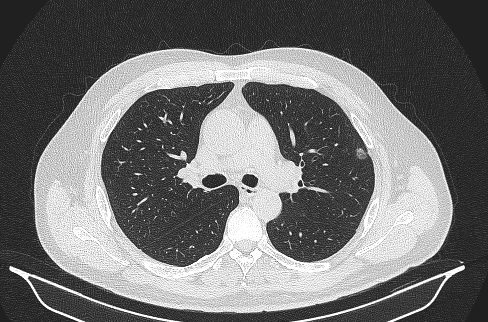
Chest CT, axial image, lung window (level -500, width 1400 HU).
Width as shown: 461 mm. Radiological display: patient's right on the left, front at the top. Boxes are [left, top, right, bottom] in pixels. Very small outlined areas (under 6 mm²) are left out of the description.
Findings: There is a nodule in the left lung, surrounded by aerated lung, measuring about 14 x 11 mm on this slice. Its bounding box is [355, 147, 366, 160].
Summary: Primary lung cancer should be considered.